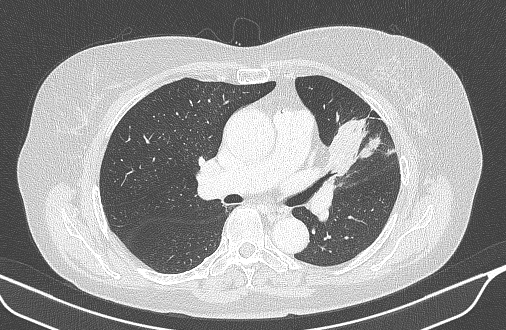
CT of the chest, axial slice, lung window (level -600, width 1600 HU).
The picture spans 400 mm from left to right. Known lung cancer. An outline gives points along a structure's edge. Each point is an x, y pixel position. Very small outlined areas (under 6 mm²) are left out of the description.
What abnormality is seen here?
Solid mass within the mid left lung, about 50 by 25 mm in this plane. In keeping with the known lung cancer.
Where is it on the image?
Outline: 352,119 365,120 365,125 361,131 362,137 356,154 347,169 348,174 336,175 332,169 328,169 328,165 331,163 331,140 336,135 337,129 343,123 345,124.